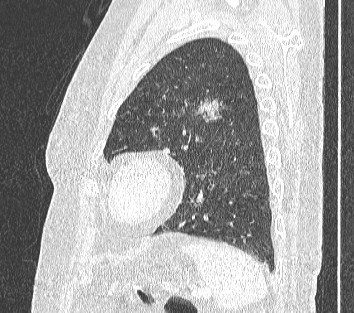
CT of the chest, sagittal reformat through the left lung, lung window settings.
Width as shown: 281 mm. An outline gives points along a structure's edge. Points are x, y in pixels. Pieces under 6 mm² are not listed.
- Findings: A nodule is seen in the mid left lung, surrounded by aerated lung; it measures about 2.3 x 2.1 cm here.
- Position: 207,97 217,97 219,101 219,114 218,115 219,119 215,123 212,123 210,120 203,121 198,114 197,107 200,104 202,98.
- Impression: Primary lung cancer should be considered.